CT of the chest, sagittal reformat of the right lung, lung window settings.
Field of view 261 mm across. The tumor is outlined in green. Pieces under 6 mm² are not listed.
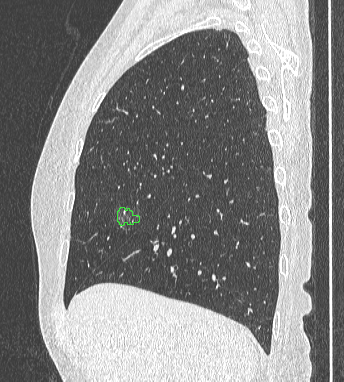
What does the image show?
A nodule is seen within the right lung, with aerated lung around it; it measures about 1.7 x 1.3 cm here. Concerning for primary lung cancer.